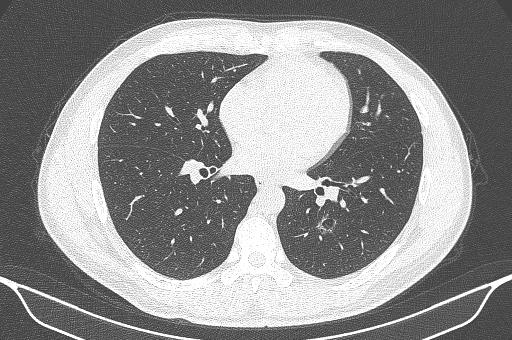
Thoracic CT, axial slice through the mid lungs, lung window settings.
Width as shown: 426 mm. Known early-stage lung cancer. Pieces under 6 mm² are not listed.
{"findings": "There is a nodule within the mid left lung, with aerated lung around it, toward the back, measuring about 21 x 17 mm on this slice.", "impression": "In keeping with the known early-stage lung cancer."}